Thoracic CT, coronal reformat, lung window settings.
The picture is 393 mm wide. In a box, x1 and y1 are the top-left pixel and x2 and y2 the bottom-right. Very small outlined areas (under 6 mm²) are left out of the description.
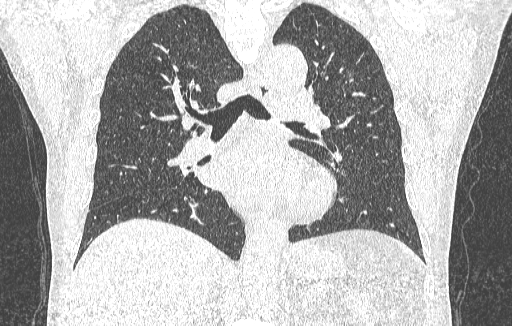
On this image: A nodule is seen in the upper left lung, surrounded by aerated lung; it measures about 10 x 8 mm here. This plane passes near the tumor's edge. It lies within x1=345 y1=70 x2=355 y2=82.